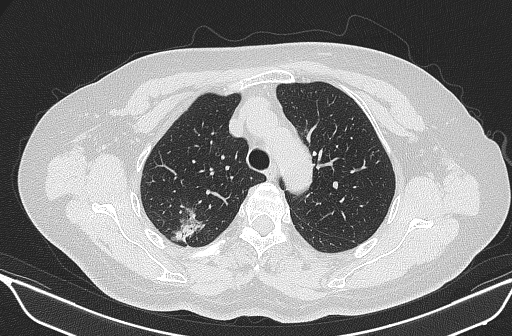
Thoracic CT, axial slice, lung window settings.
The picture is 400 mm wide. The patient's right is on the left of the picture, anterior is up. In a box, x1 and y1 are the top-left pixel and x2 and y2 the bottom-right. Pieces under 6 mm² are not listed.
FINDINGS: Mass within the upper right lung, with aerated lung around it, posteriorly, about 32 x 27 mm in this plane. Location on the image: x1=171 y1=202 x2=202 y2=241.
Summary: Concerning for primary lung cancer.